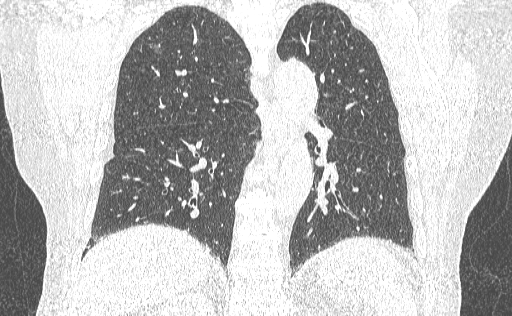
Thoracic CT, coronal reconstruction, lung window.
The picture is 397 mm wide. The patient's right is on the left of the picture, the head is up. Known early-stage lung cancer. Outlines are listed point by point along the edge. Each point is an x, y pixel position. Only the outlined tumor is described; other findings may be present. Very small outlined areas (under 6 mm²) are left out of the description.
FINDINGS: A pure ground-glass nodule is seen within the upper right lung, with aerated lung around it; it measures about 14 by 11 mm here. Its outline runs through 151,41 160,41 162,50 161,54 158,54 156,51 151,51 150,47.
Impression: This is the known early-stage lung cancer.